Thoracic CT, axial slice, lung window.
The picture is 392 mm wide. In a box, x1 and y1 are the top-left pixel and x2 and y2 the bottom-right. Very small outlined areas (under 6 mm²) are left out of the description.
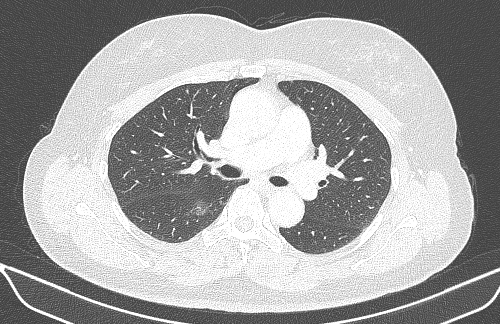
There is a nodule in the mid right lung, toward the back, measuring about 1.7 x 1.3 cm on this slice. Location on the image: x1=190 y1=200 x2=210 y2=215. Concerning for primary lung cancer.